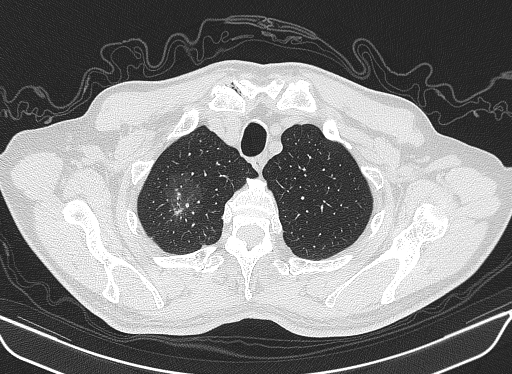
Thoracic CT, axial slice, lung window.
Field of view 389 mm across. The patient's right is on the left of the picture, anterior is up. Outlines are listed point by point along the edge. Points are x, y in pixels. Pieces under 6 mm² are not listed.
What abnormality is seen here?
This slice shows a mass within the upper right lung, with aerated lung around it, about 37 by 29 mm. Concerning for primary lung cancer.
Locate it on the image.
Outline: 184,174 193,180 199,189 201,195 198,199 199,203 193,207 189,212 190,216 188,217 184,216 182,220 176,221 175,217 171,217 169,214 167,214 168,210 165,207 163,193 174,178 176,177 179,178.